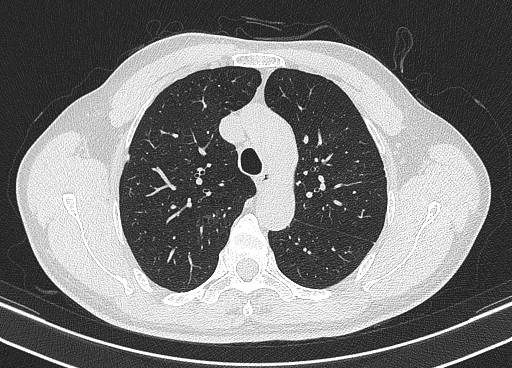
CT of the chest, 6 axial slices from top to bottom, lung window settings.
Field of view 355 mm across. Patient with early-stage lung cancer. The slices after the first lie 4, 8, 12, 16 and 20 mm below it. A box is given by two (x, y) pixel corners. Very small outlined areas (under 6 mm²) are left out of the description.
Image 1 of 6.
There is a nodule within the upper right lung, measuring about 18 x 12 mm on this slice. It lies within (197, 211)-(219, 229).
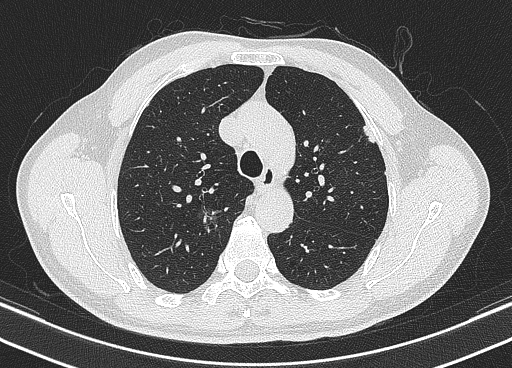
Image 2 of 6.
It measures about 20 by 16 mm on this slice. It lies within (199, 208)-(221, 232).
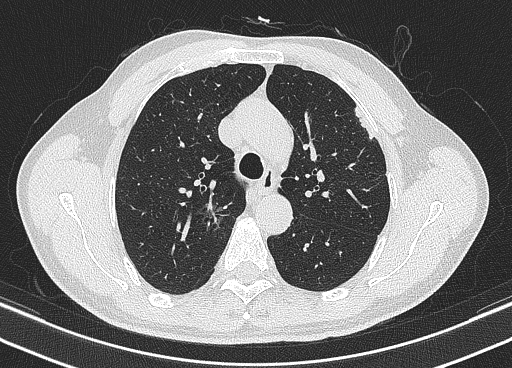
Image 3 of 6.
This slice shows a nodule in the right lung, about 24 x 20 mm. Its bounding box is (198, 204)-(231, 232).
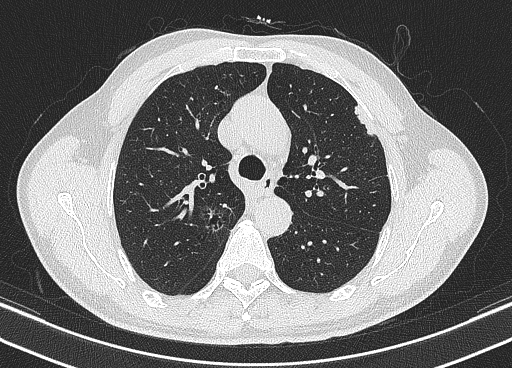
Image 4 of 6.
The nodule measures about 2.3 x 1.8 cm here. Location on the image: (200, 204)-(227, 232).
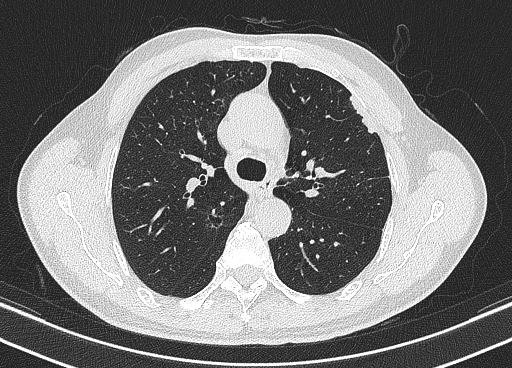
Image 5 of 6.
At this level it is about 15 by 14 mm. Position: (206, 211)-(224, 229).
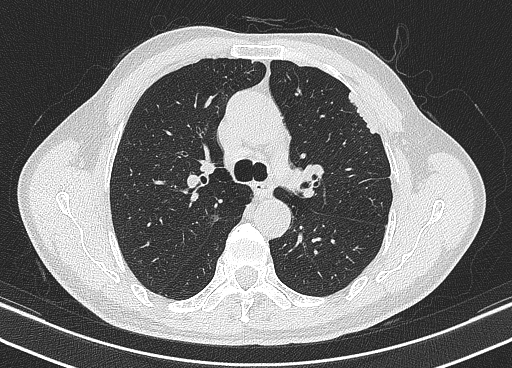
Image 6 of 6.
At this level it is about 11 x 9 mm. The tumor is larger on the slices above. Its bounding box is (204, 213)-(218, 225).
Conclusion: Nodule measuring 24 x 20 mm on its widest slice and 24 mm from top to bottom, volume about 4.4 mL. In keeping with the known early-stage lung cancer.